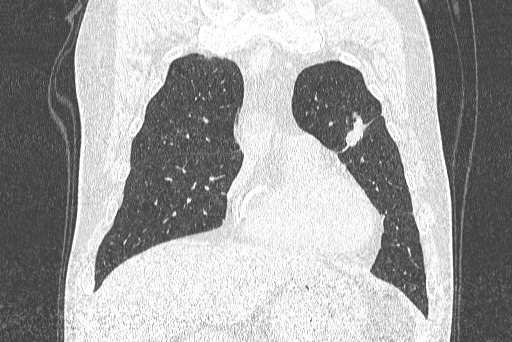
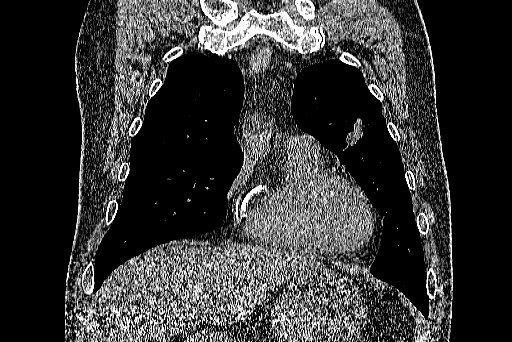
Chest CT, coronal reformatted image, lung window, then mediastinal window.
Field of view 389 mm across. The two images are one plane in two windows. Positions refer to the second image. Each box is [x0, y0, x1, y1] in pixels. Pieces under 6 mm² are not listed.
There is a solid nodule within the mid left lung, with aerated lung around it, measuring about 2.3 x 1.2 cm on this plane. It lies within [345, 121, 366, 145]. Concerning for primary lung cancer.